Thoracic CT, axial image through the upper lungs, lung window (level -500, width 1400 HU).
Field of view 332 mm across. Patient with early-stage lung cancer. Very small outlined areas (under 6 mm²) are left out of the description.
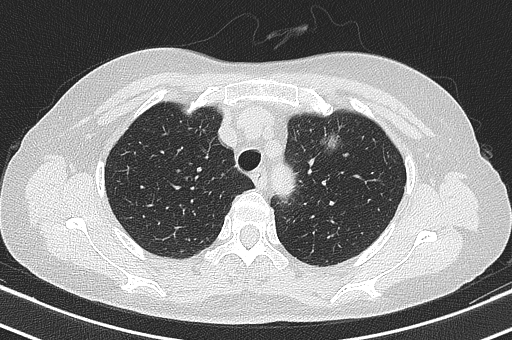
There is a nodule in the upper left lung, surrounded by aerated lung, anteriorly, measuring about 18 x 15 mm on this slice. In keeping with the known early-stage lung cancer.